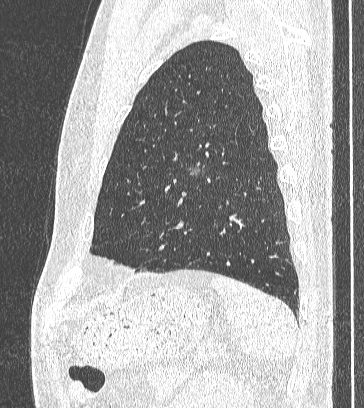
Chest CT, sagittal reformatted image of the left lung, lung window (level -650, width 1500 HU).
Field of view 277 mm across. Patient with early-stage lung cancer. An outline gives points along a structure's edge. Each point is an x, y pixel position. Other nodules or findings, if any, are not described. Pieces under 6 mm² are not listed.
Pure ground-glass nodule in the mid left lung, surrounded by aerated lung, about 16 by 13 mm in this plane. Its outline runs through 197,163 203,166 207,166 207,171 204,172 203,177 199,179 193,179 190,177 189,167 194,167. This is the known early-stage lung cancer.